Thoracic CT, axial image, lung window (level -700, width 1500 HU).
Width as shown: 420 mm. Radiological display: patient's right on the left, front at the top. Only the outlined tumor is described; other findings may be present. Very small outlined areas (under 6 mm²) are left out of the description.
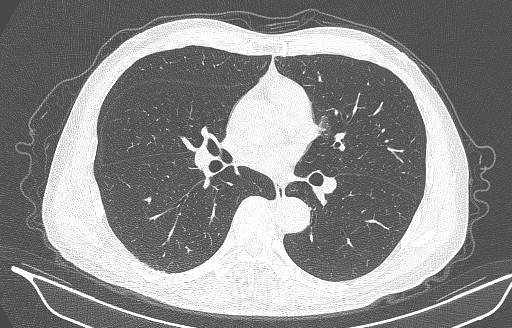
There is a nodule in the mid left lung, measuring about 19 by 11 mm on this slice. Concerning for primary lung cancer.